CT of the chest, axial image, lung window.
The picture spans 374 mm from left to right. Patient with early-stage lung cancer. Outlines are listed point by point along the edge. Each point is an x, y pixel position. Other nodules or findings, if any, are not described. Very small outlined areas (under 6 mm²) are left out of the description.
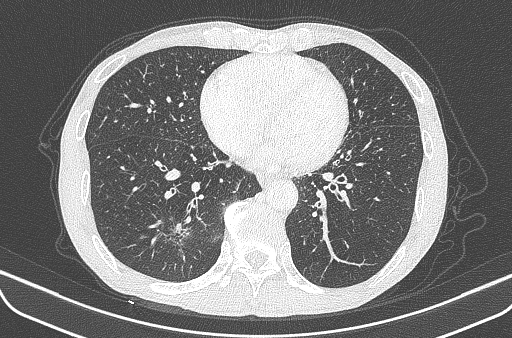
FINDINGS: There is a mass within the lower right lung, with aerated lung around it, posteriorly, measuring about 34 by 15 mm on this slice. Its edge follows (191, 215) (194, 218) (198, 217) (200, 222) (198, 224) (194, 223) (188, 229) (190, 232) (182, 240) (183, 242) (176, 241) (172, 247) (169, 244) (163, 245) (165, 237) (170, 245) (180, 237) (170, 232) (171, 227) (178, 225) (185, 217).
IMPRESSION: In keeping with the known early-stage lung cancer.